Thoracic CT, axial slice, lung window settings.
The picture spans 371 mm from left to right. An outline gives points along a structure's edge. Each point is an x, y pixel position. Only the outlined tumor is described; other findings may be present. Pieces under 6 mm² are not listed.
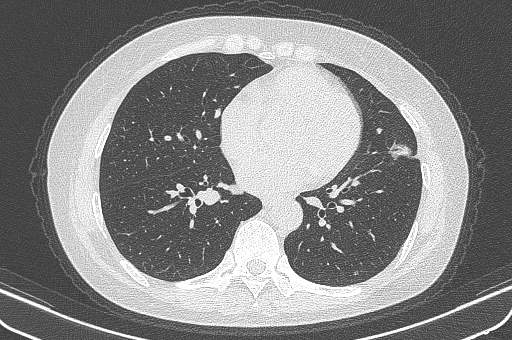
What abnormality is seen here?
A nodule is seen within the left lung, with aerated lung around it; it measures about 19 by 15 mm here. Suspicious for primary lung cancer.
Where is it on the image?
Its outline runs through 402,142 405,142 405,144 408,145 411,154 413,156 412,160 407,160 405,157 403,159 397,160 392,154 389,153 389,150 392,147 397,144 401,144.